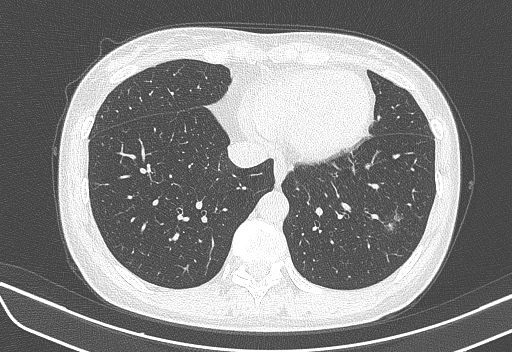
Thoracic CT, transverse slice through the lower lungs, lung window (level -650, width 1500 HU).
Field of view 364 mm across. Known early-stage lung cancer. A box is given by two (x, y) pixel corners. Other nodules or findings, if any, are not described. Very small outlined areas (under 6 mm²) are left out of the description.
On this image: There is a nodule in the lower left lung, surrounded by aerated lung, posteriorly, measuring about 15 x 12 mm on this slice. It lies within (384, 212)-(400, 230).
Conclusion: In keeping with the known early-stage lung cancer.